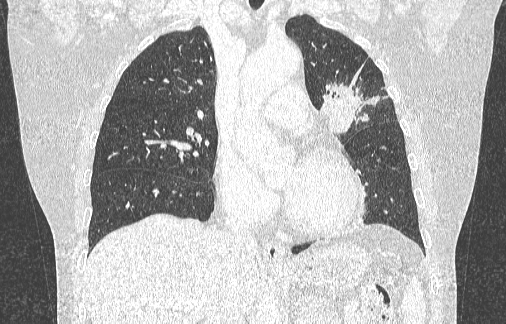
CT of the chest, coronal reformatted image, lung window settings.
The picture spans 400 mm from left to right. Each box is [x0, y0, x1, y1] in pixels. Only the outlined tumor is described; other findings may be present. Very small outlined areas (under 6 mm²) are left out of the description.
Solid mass within the left lung, about 39 by 30 mm in this plane. Location on the image: [323, 86, 360, 132]. Suspicious for primary lung cancer.